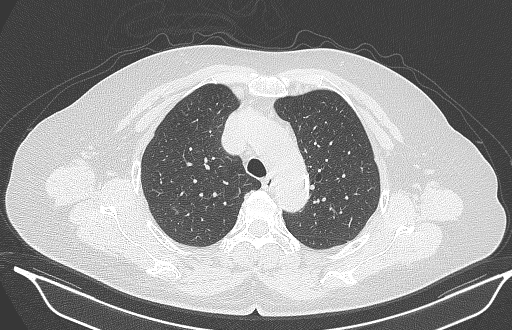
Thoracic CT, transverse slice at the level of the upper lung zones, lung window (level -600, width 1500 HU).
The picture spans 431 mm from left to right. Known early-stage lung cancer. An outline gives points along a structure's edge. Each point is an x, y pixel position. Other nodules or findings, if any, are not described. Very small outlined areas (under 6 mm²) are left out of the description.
There is a nodule in the upper right lung, surrounded by aerated lung, toward the back, measuring about 9 x 8 mm on this slice. Its edge follows 176,206 178,206 180,209 180,212 177,215 174,214 173,212 173,207. In keeping with the known early-stage lung cancer.